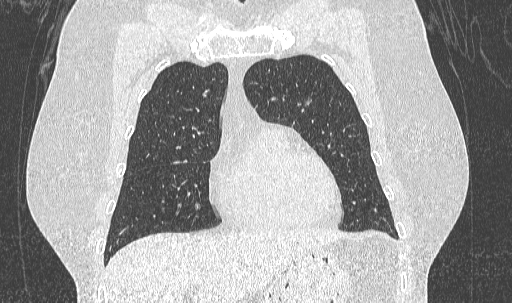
Thoracic CT, coronal reformatted image, lung window settings.
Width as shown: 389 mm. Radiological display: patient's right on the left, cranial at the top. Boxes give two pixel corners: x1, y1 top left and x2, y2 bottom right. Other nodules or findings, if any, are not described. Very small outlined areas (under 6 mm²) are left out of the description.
This plane shows a nodule in the mid left lung, surrounded by aerated lung, about 6 by 4 mm. This plane passes near the tumor's edge. Its bounding box is x1=306 y1=101 x2=309 y2=107.